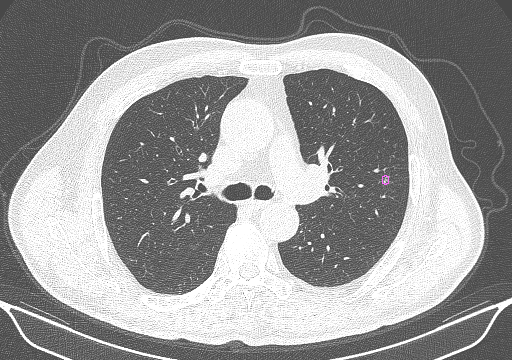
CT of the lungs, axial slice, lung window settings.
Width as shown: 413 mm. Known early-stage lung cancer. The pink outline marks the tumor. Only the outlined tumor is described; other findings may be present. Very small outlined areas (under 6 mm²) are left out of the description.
FINDINGS: A nodule is seen within the mid left lung, with aerated lung around it; it measures about 6 by 4 mm here. This slice lies near the lower end of the tumor.